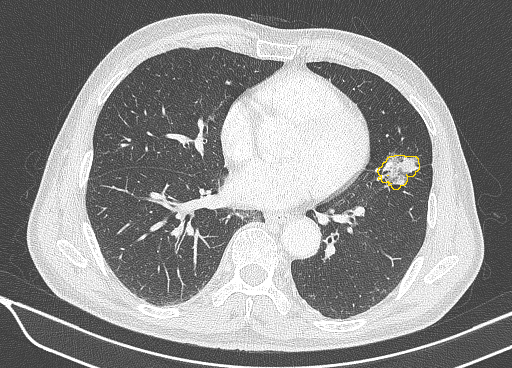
CT of the chest, axial slice at the level of the lower lung zones, lung window settings.
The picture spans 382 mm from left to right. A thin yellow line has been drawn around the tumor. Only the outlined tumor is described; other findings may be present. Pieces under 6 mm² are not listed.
Findings: This slice shows a mass within the lower left lung, with aerated lung around it, about 31 x 23 mm.
Conclusion: Suspicious for primary lung cancer.